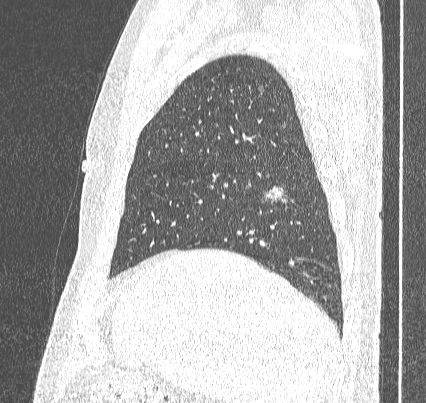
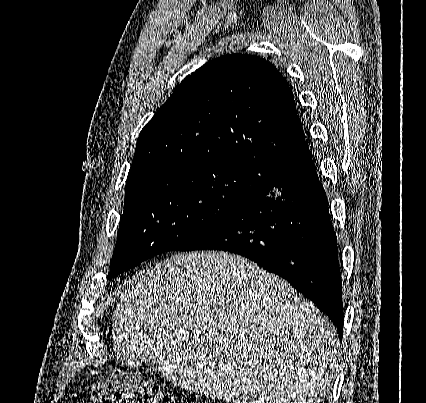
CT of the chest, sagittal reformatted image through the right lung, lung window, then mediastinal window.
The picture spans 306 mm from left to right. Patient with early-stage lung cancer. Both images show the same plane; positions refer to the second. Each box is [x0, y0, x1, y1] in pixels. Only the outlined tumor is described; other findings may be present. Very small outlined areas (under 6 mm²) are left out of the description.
A solid nodule is seen in the right lung, surrounded by aerated lung; it measures about 15 x 14 mm here. Position: [267, 186, 284, 202]. In keeping with the known early-stage lung cancer.